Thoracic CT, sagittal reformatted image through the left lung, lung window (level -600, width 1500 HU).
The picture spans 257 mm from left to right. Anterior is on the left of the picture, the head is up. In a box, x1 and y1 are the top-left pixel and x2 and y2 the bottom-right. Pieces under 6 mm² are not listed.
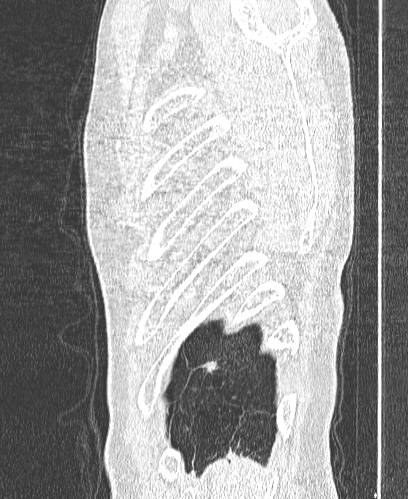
{"findings": "There is a nodule within the lower left lung, with aerated lung around it, measuring about 10 by 10 mm on this plane.", "position": "Its bounding box is x1=202 y1=360 x2=216 y2=373.", "impression": "Concerning for primary lung cancer."}